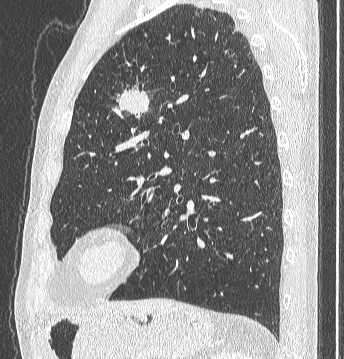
CT of the chest, sagittal reformatted image of the left lung, lung window (level -600, width 1600 HU).
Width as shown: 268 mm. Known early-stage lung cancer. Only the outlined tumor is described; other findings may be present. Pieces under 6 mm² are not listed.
On this image: There is a solid nodule in the left lung, surrounded by aerated lung, measuring about 24 by 23 mm on this plane.
IMPRESSION: In keeping with the known early-stage lung cancer.